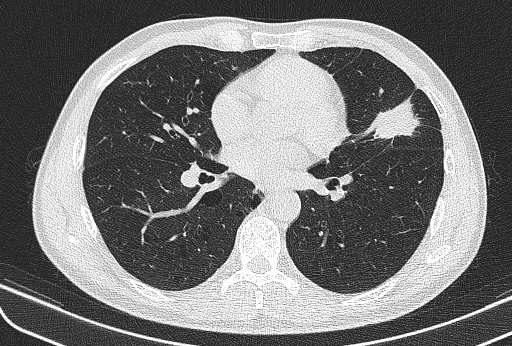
CT of the chest, axial image through the mid lungs, lung window (level -500, width 1400 HU).
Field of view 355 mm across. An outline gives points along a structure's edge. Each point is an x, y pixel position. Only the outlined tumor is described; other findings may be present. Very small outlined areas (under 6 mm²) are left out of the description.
FINDINGS: Solid mass in the mid left lung, surrounded by aerated lung, about 3.2 x 2.5 cm in this plane. Outline: (404, 102) (410, 103) (412, 107) (411, 109) (415, 117) (415, 126) (412, 132) (405, 135) (393, 134) (390, 137) (381, 137) (374, 130) (375, 118) (382, 112) (389, 113) (397, 105) (401, 105).
Impression: Suspicious for primary lung cancer.